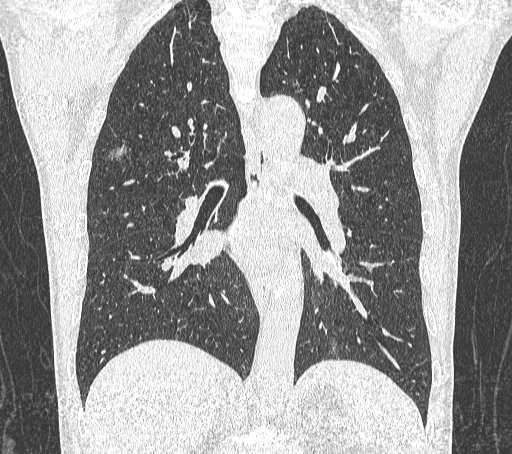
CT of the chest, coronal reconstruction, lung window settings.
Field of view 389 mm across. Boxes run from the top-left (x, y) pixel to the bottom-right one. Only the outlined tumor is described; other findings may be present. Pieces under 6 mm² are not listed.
{"findings": "A nodule is seen in the mid right lung, surrounded by aerated lung; it measures about 1.9 x 1.6 cm here.", "position": "It lies within (109, 145) to (130, 161).", "impression": "Concerning for primary lung cancer."}